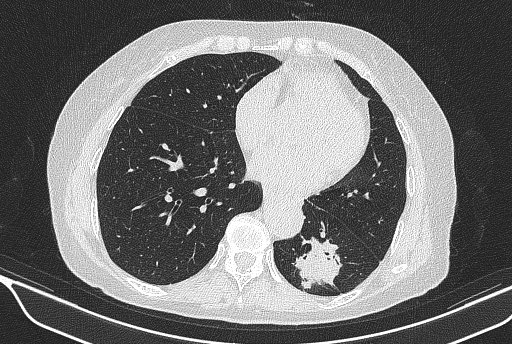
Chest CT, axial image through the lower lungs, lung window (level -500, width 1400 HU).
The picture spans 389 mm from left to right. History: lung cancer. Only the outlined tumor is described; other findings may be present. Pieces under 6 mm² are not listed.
A solid mass is seen in the lower left lung, posteriorly; it measures about 41 x 33 mm here. This is the known lung cancer.